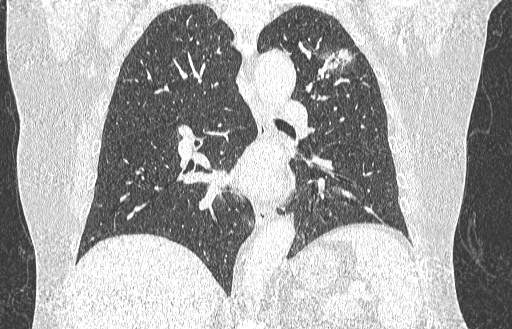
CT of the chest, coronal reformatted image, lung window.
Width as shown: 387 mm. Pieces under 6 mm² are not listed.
Description: Mass within the upper left lung, with aerated lung around it, about 3.3 x 2.6 cm in this plane.
Impression: Suspicious for primary lung cancer.